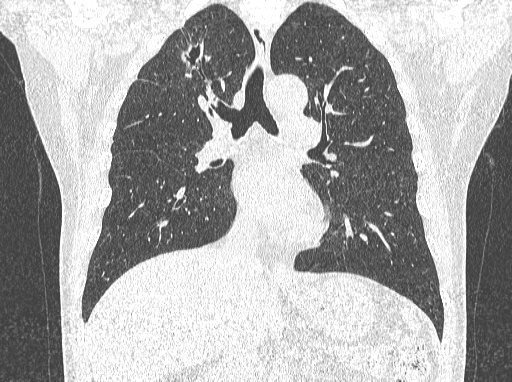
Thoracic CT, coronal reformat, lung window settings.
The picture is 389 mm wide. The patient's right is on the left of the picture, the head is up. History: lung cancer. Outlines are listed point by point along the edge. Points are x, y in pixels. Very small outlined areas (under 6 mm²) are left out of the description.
This plane shows a mass in the upper right lung, surrounded by aerated lung, about 3.3 x 2.2 cm. Its edge follows 196,36 203,36 206,38 205,54 208,58 208,61 206,63 203,63 199,69 193,70 189,75 185,75 183,71 183,67 185,63 183,62 181,58 181,53 187,48 188,43 191,42 193,38. In keeping with the known lung cancer.